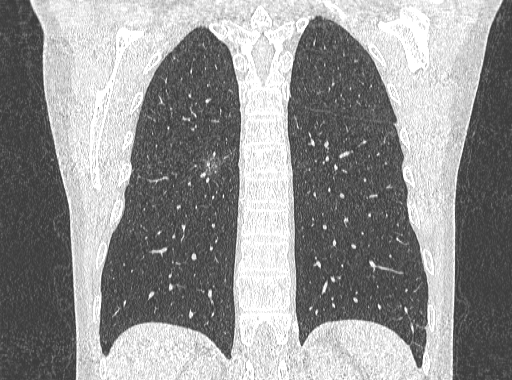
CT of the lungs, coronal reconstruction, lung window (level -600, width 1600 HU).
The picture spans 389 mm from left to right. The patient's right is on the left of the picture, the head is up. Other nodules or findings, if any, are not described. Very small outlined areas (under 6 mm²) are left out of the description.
On this image: A nodule is seen in the mid right lung, surrounded by aerated lung; it measures about 1.8 x 1.7 cm here.
Summary: Concerning for primary lung cancer.